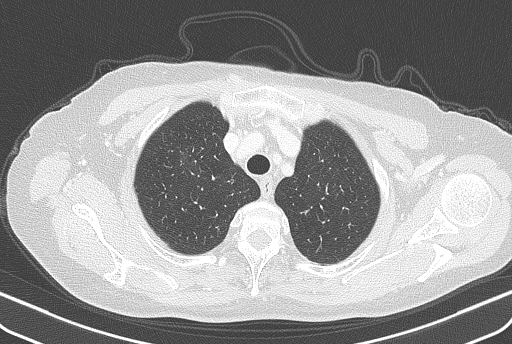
CT of the chest, 7 axial slices from top to bottom, lung window.
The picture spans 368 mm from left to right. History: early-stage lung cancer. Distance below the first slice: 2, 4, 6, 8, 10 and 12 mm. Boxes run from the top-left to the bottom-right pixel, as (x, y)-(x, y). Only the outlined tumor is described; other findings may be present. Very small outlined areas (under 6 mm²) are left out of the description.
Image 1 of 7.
There is a nodule in the upper right lung, surrounded by aerated lung, measuring about 9 by 5 mm on this slice. The tumor is larger on the slices below. Its bounding box is (181, 154)-(189, 162).
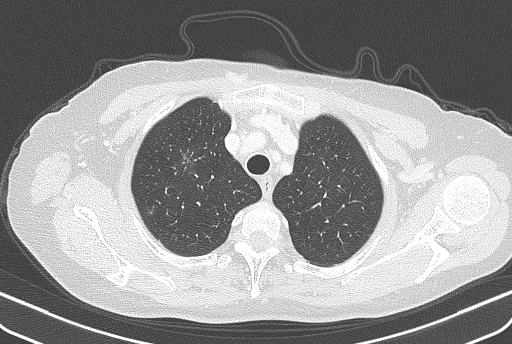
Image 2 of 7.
At this level it is about 14 x 11 mm. Position: (179, 151)-(195, 165).
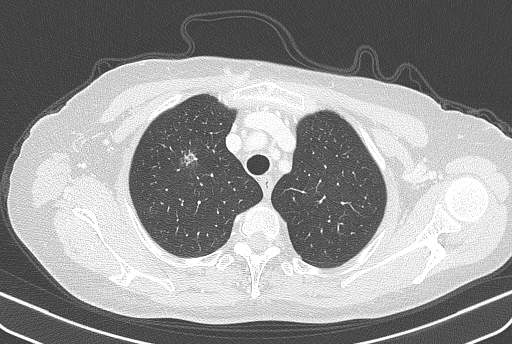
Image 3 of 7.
It measures about 16 by 14 mm on this slice.
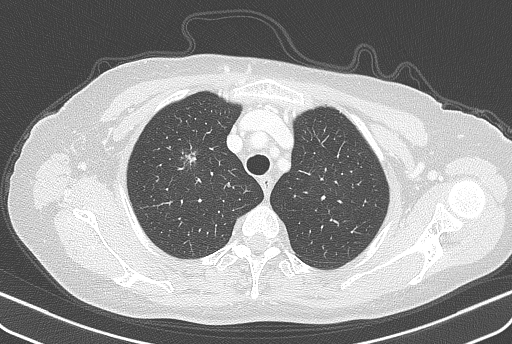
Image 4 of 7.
The nodule measures about 18 x 13 mm here.
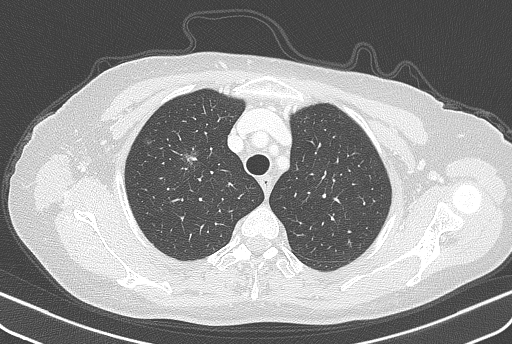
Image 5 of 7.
At this level it is about 16 x 15 mm.
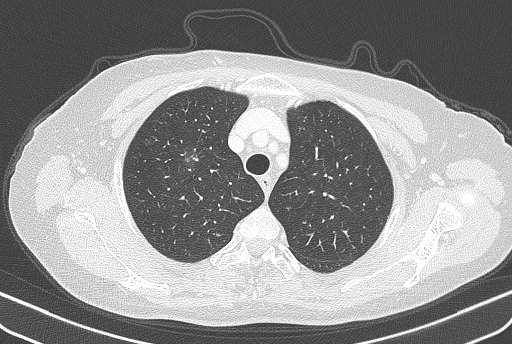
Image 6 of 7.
It measures about 14 x 13 mm on this slice. Its bounding box is (182, 151)-(200, 166).
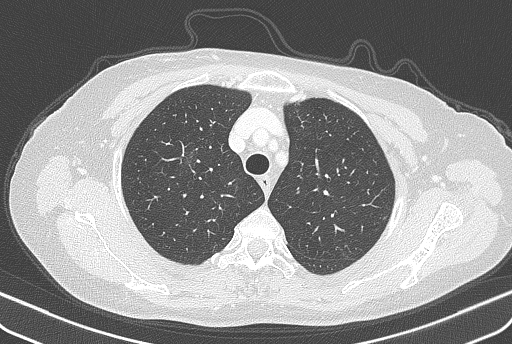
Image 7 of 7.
The nodule measures about 1.2 x 1.0 cm here. Location on the image: (185, 153)-(197, 166).
Conclusion: The nodule measures 1.8 x 1.3 cm at its widest and spans 14 mm craniocaudally. In keeping with the known early-stage lung cancer.